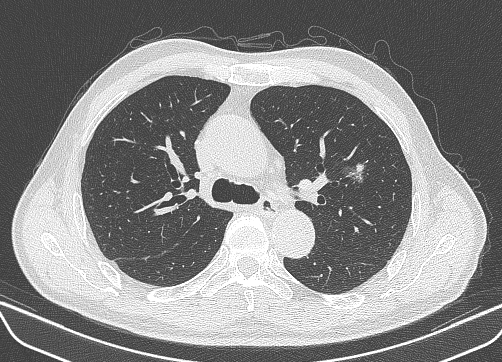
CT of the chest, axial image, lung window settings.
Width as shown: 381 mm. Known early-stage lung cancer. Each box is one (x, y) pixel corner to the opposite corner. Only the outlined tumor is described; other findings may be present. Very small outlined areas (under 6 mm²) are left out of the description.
On this image: Nodule within the left lung, with aerated lung around it, about 2.0 x 1.6 cm in this plane. It lies within (343, 163) to (367, 183).
Summary: This is the known early-stage lung cancer.